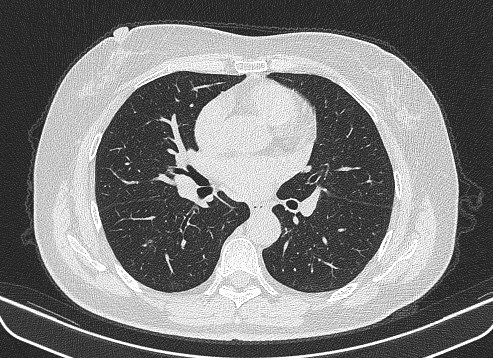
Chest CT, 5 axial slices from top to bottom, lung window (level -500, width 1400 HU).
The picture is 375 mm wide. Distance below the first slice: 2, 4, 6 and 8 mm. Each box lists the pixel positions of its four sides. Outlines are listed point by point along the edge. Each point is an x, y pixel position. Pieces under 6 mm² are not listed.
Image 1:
There is a nodule within the mid right lung, with aerated lung around it, posteriorly, measuring about 10 x 8 mm on this slice. Its bounding box is left=143, top=239, right=154, bottom=250.
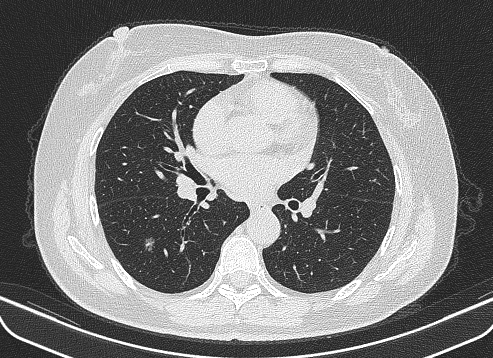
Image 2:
At this level it is about 13 x 11 mm. Position: left=143, top=237, right=155, bottom=252.
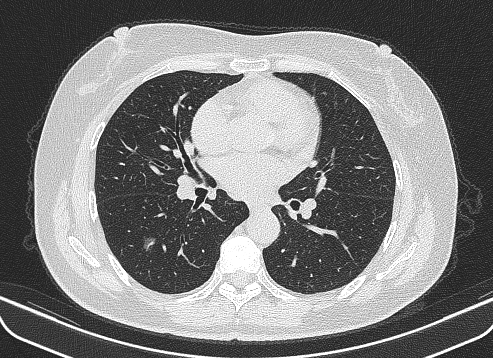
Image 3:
The outlined tumor is cut in two separate parts on this slice. The tumor lies within the mid right lung, with aerated lung around it, posteriorly. Part 1 measures about 1.3 x 1.2 cm. Part 2 measures about 4 by 3 mm. Part 1. Location on the image: left=143, top=237, right=156, bottom=251. Part 2. Its bounding box is left=158, top=241, right=161, bottom=244.
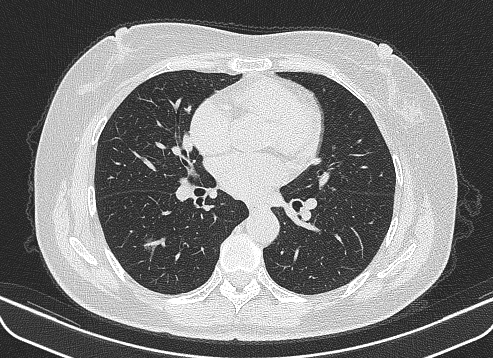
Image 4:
Nodule within the mid right lung, with aerated lung around it, toward the back, about 12 x 10 mm in this plane. Its outline runs through (148, 237) (152, 238) (154, 237) (154, 240) (157, 243) (155, 244) (155, 248) (153, 244) (146, 245) (145, 248) (144, 247) (144, 242) (146, 242) (149, 239).
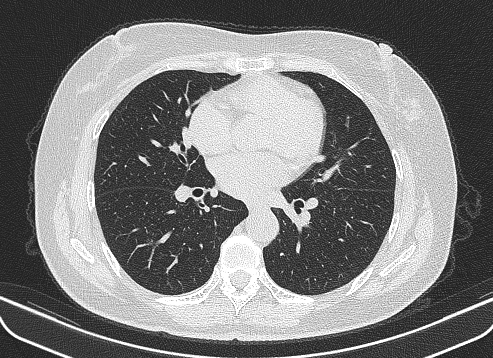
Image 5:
It measures about 7 x 6 mm on this slice. The tumor is larger on the slices above. Location on the image: left=147, top=238, right=154, bottom=243.
IMPRESSION: Nodule measuring 15 by 12 mm on its widest slice and 13 mm from top to bottom, volume about 0.67 mL. Suspicious for primary lung cancer.